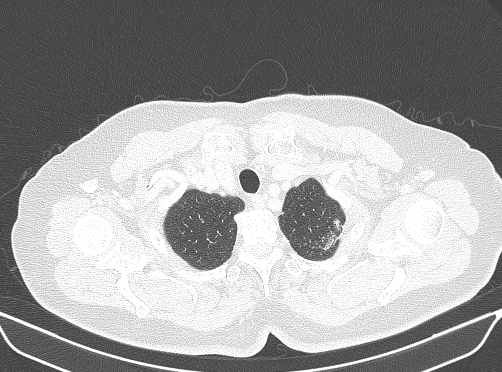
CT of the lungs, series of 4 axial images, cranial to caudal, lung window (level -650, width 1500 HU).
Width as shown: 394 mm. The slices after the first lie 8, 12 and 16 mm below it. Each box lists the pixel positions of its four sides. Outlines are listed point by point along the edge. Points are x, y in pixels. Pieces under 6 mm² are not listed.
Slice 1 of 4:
Two separate areas of tumor are outlined on this slice. The tumor lies within the upper left lung. Part 1 measures about 29 x 17 mm. Part 2 measures about 5 by 5 mm. Part 1. Its edge follows (333, 216) (340, 223) (337, 227) (339, 229) (337, 232) (339, 238) (336, 245) (333, 248) (315, 246) (313, 244) (315, 241) (317, 242) (321, 237) (327, 236) (329, 231) (332, 231) (331, 228) (336, 220) (333, 219). Part 2. Location on the image: left=326, top=220, right=331, bottom=225.
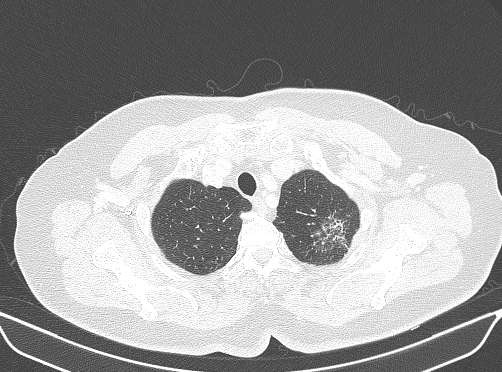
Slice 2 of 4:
There is a mass within the upper left lung, with aerated lung around it, measuring about 36 x 35 mm on this slice. It lies within left=311, top=210, right=349, bottom=252.
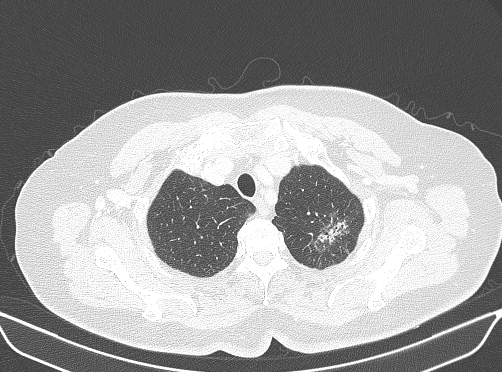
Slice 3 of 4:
At this level it is about 34 x 32 mm. Its bounding box is left=311, top=212, right=350, bottom=251.
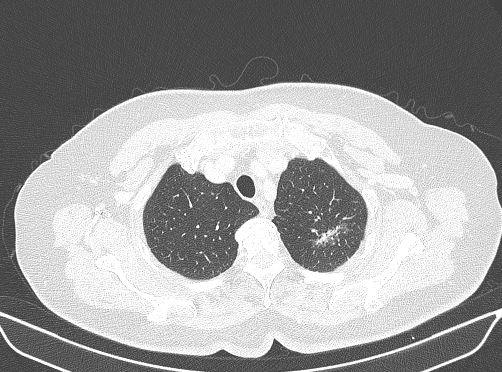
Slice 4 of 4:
It measures about 36 by 26 mm on this slice. Outline: (332, 217) (334, 217) (337, 225) (342, 223) (352, 228) (352, 232) (334, 245) (341, 246) (341, 248) (332, 248) (332, 245) (330, 244) (325, 251) (320, 251) (316, 247) (311, 246) (311, 242) (316, 238) (316, 233) (318, 231) (331, 228) (330, 222).
IMPRESSION: Mass measuring 36 x 35 mm on its widest slice and 29 mm from top to bottom, volume about 12 mL. Concerning for primary lung cancer.